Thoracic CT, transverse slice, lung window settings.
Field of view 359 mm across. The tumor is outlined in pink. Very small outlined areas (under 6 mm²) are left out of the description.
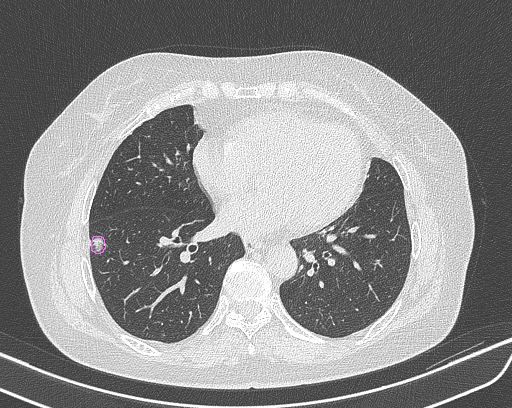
Description: Nodule within the right lung, about 12 by 10 mm in this plane.
Summary: Primary lung cancer should be considered.